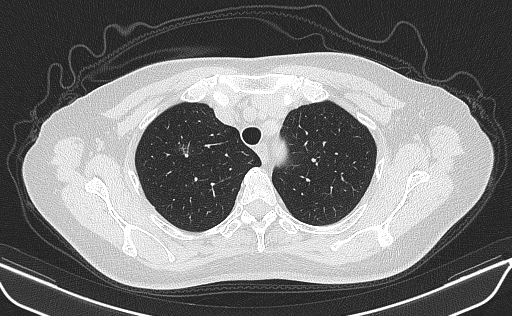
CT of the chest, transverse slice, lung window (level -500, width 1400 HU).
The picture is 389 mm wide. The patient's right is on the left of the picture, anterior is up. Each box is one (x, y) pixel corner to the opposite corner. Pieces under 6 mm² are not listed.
Nodule in the upper right lung, surrounded by aerated lung, about 13 x 12 mm in this plane. Position: (177, 144) to (192, 158). Concerning for primary lung cancer.